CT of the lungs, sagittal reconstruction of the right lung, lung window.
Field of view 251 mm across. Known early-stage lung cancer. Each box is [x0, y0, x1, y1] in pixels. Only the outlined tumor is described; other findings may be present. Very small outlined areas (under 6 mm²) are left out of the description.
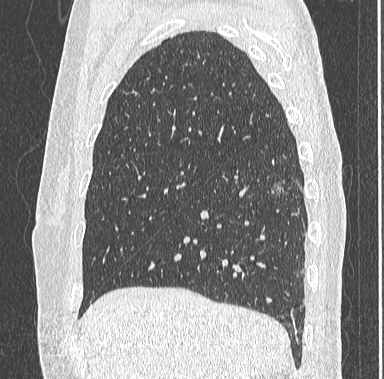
This plane shows a nodule in the mid right lung, surrounded by aerated lung, posteriorly, about 14 x 8 mm. Only the margin of the tumor lies in this plane. Its bounding box is [274, 180, 284, 199].